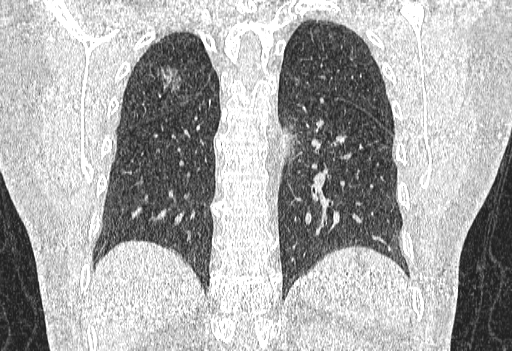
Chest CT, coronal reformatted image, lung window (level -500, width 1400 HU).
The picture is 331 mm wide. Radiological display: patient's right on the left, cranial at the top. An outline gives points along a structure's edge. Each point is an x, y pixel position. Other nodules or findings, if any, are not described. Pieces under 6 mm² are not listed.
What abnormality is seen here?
A nodule is seen within the upper right lung, with aerated lung around it; it measures about 1.8 x 1.4 cm here. Concerning for primary lung cancer.
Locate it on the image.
Its outline runs through 169,67 172,67 174,71 178,71 180,74 180,78 182,79 182,83 178,92 172,92 171,90 166,89 163,80 160,78 161,71 166,70.